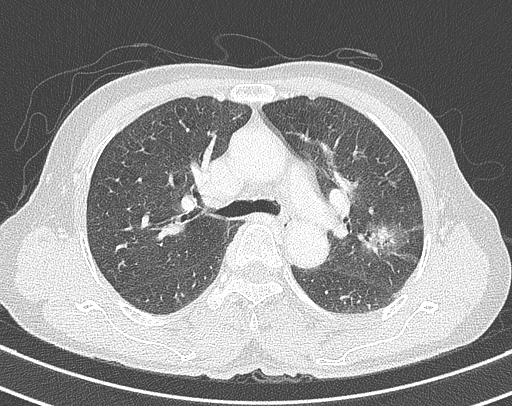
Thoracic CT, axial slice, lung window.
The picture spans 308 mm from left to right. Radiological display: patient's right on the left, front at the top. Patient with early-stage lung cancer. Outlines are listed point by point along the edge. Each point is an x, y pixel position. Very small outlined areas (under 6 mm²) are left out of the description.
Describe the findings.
This slice shows a mass within the left lung, with aerated lung around it, about 30 by 22 mm. In keeping with the known early-stage lung cancer.
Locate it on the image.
Its outline runs through 370,221 375,224 383,222 402,223 406,228 405,230 407,234 407,241 404,247 400,251 388,256 383,256 379,253 364,249 358,237 361,232 366,230.